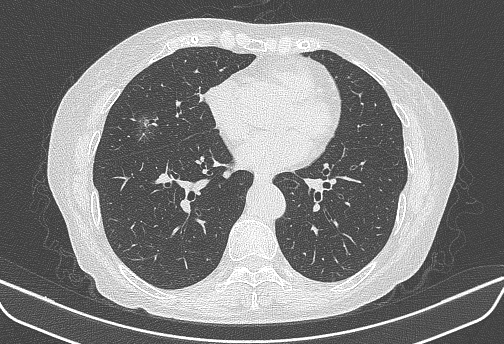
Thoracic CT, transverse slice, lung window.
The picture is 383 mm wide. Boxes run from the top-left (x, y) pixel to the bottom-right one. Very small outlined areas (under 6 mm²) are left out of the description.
- Findings: There is a nodule within the right lung, with aerated lung around it, measuring about 20 by 15 mm on this slice.
- Position: (136, 117) to (159, 140).
- Impression: Concerning for primary lung cancer.